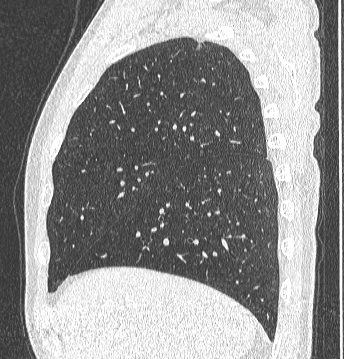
Chest CT, sagittal reformat of the right lung, lung window settings.
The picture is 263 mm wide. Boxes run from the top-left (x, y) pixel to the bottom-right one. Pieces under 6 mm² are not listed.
There is a nodule within the upper right lung, with aerated lung around it, measuring about 6 by 4 mm on this plane. Only the margin of the tumor lies in this plane. It lies within (195, 44) to (198, 50).